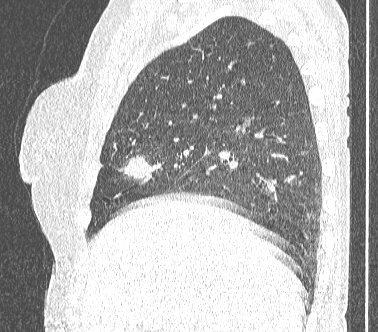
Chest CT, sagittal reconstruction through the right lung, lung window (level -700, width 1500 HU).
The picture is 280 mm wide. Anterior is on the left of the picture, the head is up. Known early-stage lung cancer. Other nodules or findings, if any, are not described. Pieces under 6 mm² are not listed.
Findings: There is a lesion in the right lung, surrounded by aerated lung, anteriorly, measuring about 2.7 x 2.3 cm on this plane.
Impression: This is the known early-stage lung cancer.